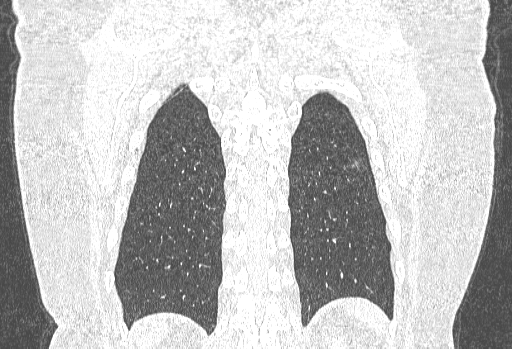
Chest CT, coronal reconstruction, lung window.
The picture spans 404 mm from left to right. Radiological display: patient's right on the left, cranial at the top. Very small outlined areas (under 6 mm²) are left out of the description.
A ground-glass nodule is seen in the mid left lung, surrounded by aerated lung; it measures about 19 x 15 mm here. Concerning for primary lung cancer.